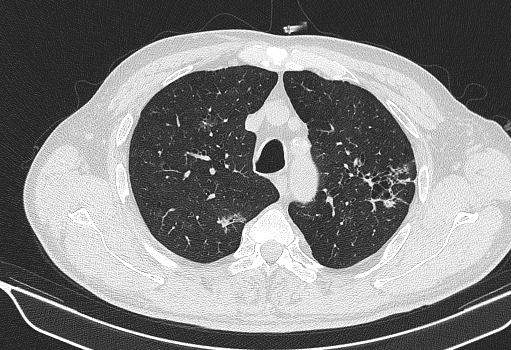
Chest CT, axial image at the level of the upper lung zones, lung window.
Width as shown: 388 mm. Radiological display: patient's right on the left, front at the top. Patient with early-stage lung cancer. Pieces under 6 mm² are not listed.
Description: This slice shows a nodule within the upper right lung, toward the back, about 2.2 x 1.3 cm.
Summary: In keeping with the known early-stage lung cancer.